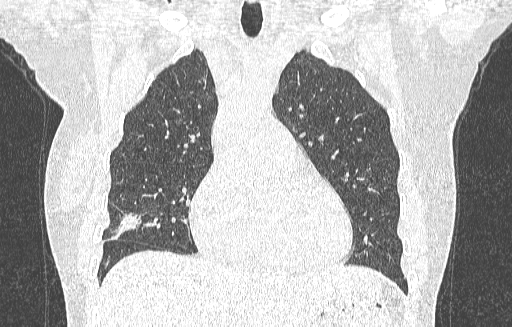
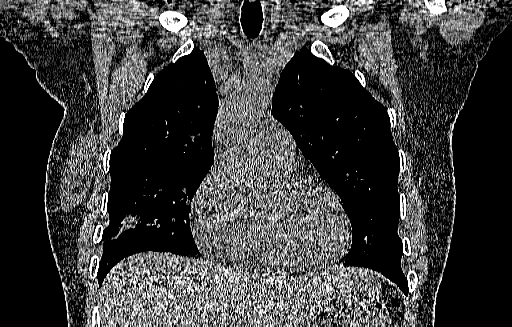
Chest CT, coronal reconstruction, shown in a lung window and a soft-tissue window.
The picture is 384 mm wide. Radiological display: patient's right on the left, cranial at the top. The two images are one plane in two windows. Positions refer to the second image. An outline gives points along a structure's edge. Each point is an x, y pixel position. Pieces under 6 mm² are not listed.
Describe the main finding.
Solid nodule within the lower right lung, with aerated lung around it, about 23 by 15 mm in this plane. Suspicious for primary lung cancer.
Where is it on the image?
Outline: 127,213 139,213 139,219 137,221 136,227 133,228 133,231 129,232 126,230 124,234 120,236 119,235 120,221 122,218 122,215 126,215.